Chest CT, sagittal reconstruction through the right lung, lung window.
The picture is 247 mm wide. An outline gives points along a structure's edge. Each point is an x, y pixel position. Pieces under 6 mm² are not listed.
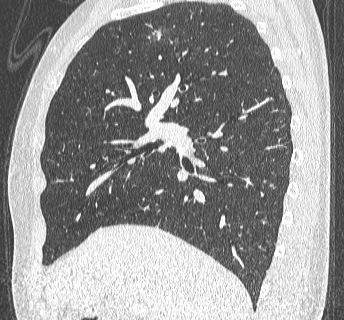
On this image: Nodule in the upper right lung, surrounded by aerated lung, about 1.6 x 1.2 cm in this plane. Its outline runs through (153, 28) (164, 29) (164, 34) (166, 38) (165, 44) (160, 44) (159, 42) (153, 41) (151, 35) (151, 29).
Impression: Concerning for primary lung cancer.